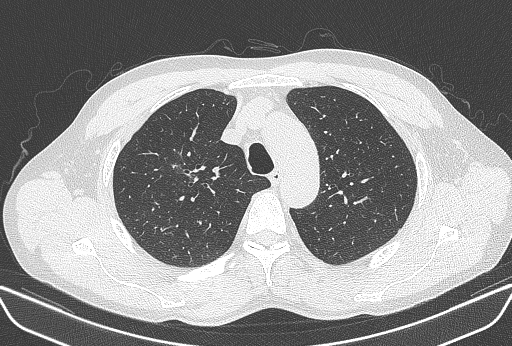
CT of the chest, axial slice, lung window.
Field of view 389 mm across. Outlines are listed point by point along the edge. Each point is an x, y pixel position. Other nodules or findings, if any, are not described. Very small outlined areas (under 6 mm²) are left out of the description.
Description: The outlined tumor is cut in two separate parts on this slice. The tumor lies in the upper right lung, surrounded by aerated lung. Part 1 measures about 1.7 x 1.0 cm. Part 2 measures about 7 x 3 mm. This slice lies near the lower end of the tumor. Part 1. Outline: (181, 162) (186, 165) (179, 169) (179, 175) (183, 179) (187, 180) (187, 182) (183, 181) (174, 170) (174, 166). Part 2. Its edge follows (190, 171) (192, 174) (195, 174) (195, 176) (188, 172).